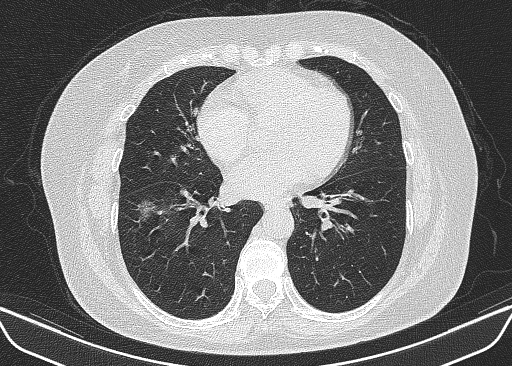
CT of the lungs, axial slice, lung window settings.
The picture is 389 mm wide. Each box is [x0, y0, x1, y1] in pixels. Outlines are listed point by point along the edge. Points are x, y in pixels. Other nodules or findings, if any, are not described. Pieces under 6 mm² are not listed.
- Findings: Two separate areas of tumor are outlined on this slice. The tumor lies within the right lung, with aerated lung around it. Part 1 measures about 18 by 17 mm. Part 2 measures about 4 by 3 mm.
- Position: Part 1. Its edge follows 145,198 148,198 152,203 153,202 155,203 154,207 155,209 151,212 147,219 144,217 144,215 141,212 134,211 133,209 134,207 137,206 136,205 137,203 140,203. Part 2. Its bounding box is [155, 199, 158, 201].
- Impression: Concerning for primary lung cancer.